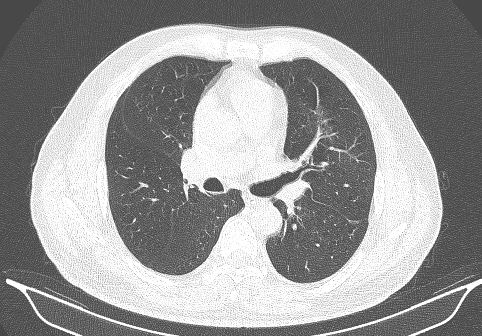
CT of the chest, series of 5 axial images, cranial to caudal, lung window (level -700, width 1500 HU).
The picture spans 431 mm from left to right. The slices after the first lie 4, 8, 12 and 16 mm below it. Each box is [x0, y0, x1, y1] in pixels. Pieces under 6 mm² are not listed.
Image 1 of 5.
A nodule is seen in the mid left lung, surrounded by aerated lung, toward the back; it measures about 10 by 6 mm here. The tumor is larger on the slices below. Its bounding box is [349, 219, 359, 225].
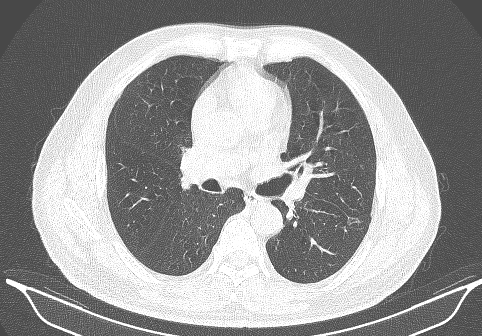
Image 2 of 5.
It measures about 15 by 10 mm on this slice. Location on the image: [346, 217, 361, 227].
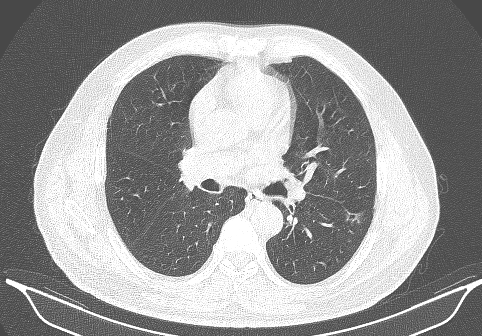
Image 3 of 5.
The nodule measures about 20 by 14 mm here.
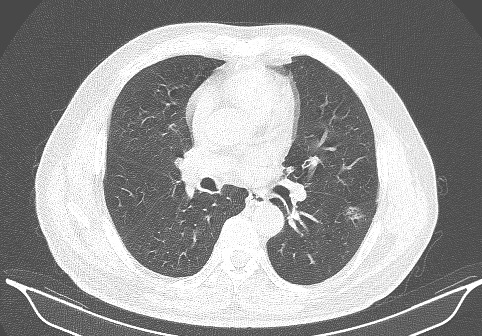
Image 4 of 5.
The nodule measures about 21 x 18 mm here.
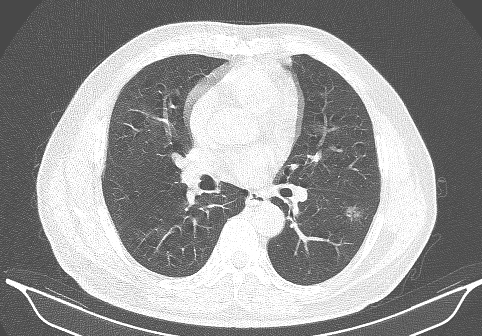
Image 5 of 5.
The nodule measures about 18 x 15 mm here.
Summary: Nodule measuring 2.1 x 1.8 cm on its widest slice and 25 mm from top to bottom, volume about 3.5 mL. Concerning for primary lung cancer.